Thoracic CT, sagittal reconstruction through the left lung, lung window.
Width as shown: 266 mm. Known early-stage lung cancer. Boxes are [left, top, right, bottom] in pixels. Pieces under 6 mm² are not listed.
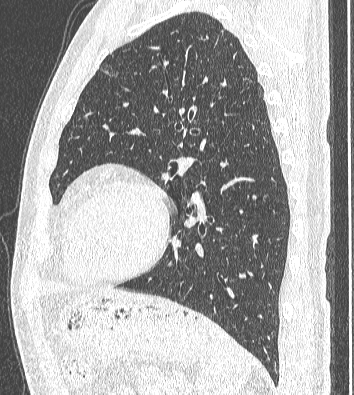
{"findings": "There is a nodule in the upper left lung, surrounded by aerated lung, toward the front, measuring about 10 x 9 mm on this plane.", "position": "[107, 71, 118, 79].", "impression": "In keeping with the known early-stage lung cancer."}